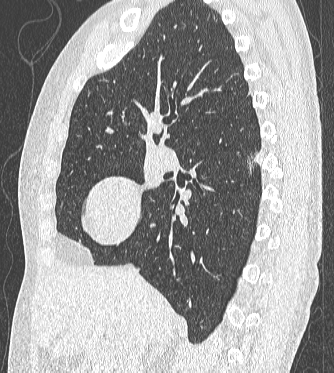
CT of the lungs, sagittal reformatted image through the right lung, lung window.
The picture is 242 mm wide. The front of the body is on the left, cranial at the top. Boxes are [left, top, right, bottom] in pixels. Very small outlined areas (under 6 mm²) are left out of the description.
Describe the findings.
Nodule in the mid right lung, toward the back, about 16 by 12 mm in this plane. Concerning for primary lung cancer.
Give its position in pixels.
Location on the image: [246, 150, 259, 170].